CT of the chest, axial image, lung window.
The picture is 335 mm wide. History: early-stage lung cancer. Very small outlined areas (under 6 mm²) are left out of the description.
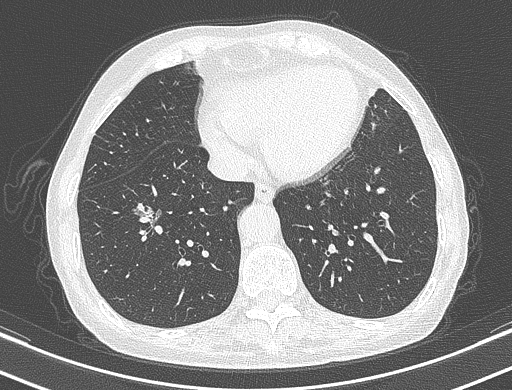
FINDINGS: This slice shows a nodule in the lower right lung, surrounded by aerated lung, about 19 by 15 mm.
Conclusion: In keeping with the known early-stage lung cancer.